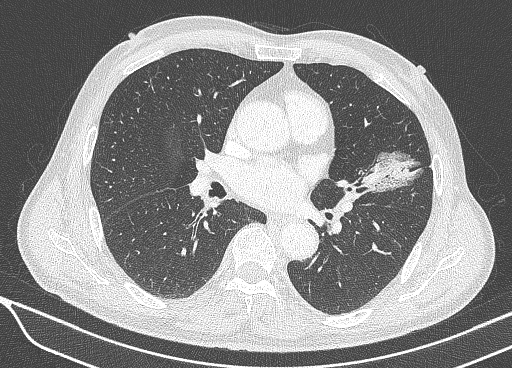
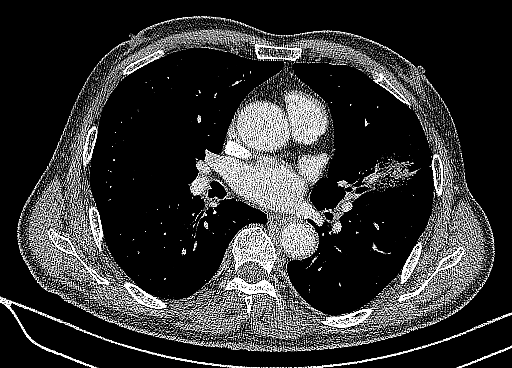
Thoracic CT, axial image, lung window, then mediastinal window.
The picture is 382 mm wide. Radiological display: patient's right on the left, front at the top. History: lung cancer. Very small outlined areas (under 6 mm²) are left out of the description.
On this image: Mass within the left lung, with aerated lung around it, about 44 x 31 mm in this plane.
IMPRESSION: In keeping with the known lung cancer.